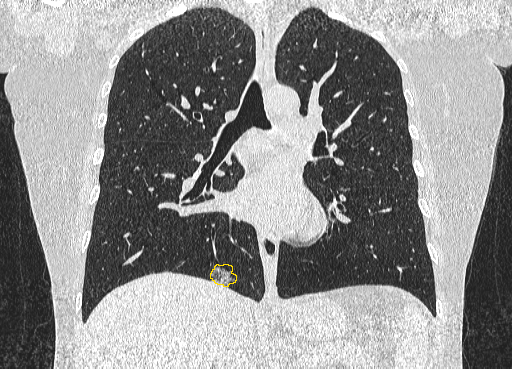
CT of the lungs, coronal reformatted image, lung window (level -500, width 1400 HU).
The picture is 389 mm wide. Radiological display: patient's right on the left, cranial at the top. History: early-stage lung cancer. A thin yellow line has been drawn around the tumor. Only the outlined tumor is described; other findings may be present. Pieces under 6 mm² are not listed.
A nodule is seen within the lower right lung; it measures about 1.9 x 1.6 cm here. In keeping with the known early-stage lung cancer.